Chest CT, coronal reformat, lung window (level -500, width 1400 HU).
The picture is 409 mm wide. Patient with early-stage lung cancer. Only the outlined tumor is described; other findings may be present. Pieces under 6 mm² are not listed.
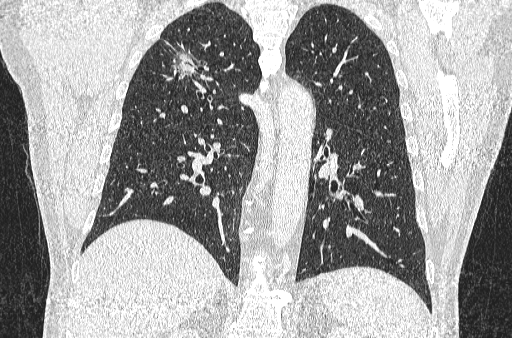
{"findings": "There is a lesion in the upper right lung, surrounded by aerated lung, measuring about 26 x 24 mm on this plane.", "impression": "In keeping with the known early-stage lung cancer."}